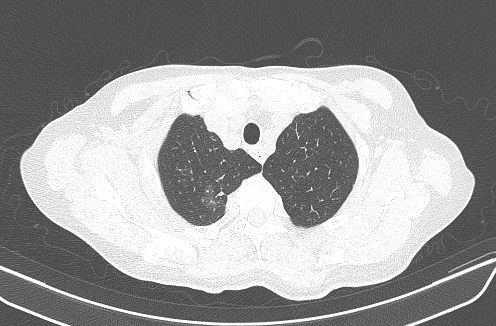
CT of the lungs, transverse slice, lung window.
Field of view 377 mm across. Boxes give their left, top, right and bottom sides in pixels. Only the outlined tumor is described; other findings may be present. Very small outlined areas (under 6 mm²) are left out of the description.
Findings: This slice shows a nodule within the upper right lung, toward the back, about 18 x 17 mm. Position: left=203, top=185, right=224, bottom=206.
Impression: Concerning for primary lung cancer.